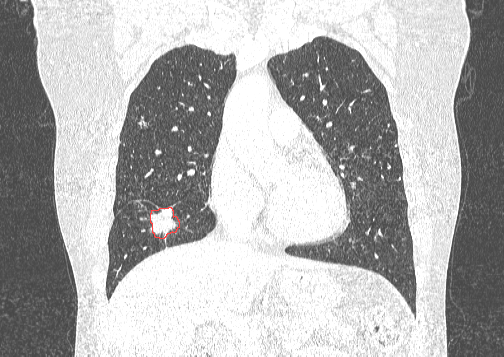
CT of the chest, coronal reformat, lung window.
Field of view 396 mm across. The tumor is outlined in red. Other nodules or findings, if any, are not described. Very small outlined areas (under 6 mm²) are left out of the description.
Findings: Solid nodule within the lower right lung, with aerated lung around it, about 2.5 x 2.4 cm in this plane.
Summary: Suspicious for primary lung cancer.